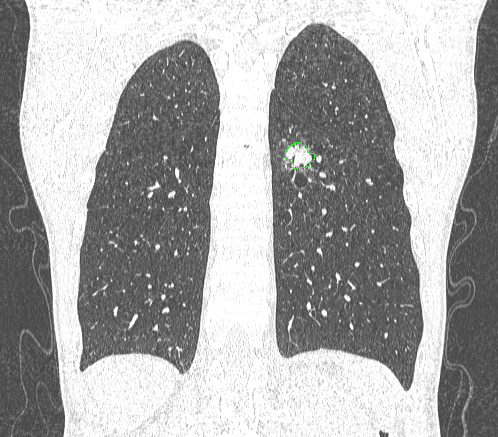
Chest CT, coronal reconstruction, lung window.
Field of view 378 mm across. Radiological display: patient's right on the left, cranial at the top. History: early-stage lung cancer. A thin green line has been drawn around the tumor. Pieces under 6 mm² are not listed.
FINDINGS: This plane shows a solid nodule in the mid left lung, about 2.2 x 2.0 cm.
Impression: This is the known early-stage lung cancer.